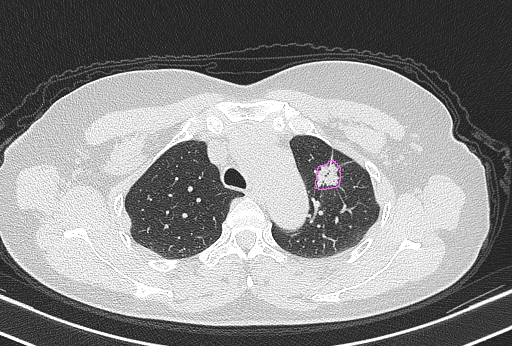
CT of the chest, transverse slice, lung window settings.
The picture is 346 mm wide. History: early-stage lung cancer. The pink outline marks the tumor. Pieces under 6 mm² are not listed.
On this image: Solid nodule in the upper left lung, surrounded by aerated lung, about 21 x 18 mm in this plane.
IMPRESSION: In keeping with the known early-stage lung cancer.